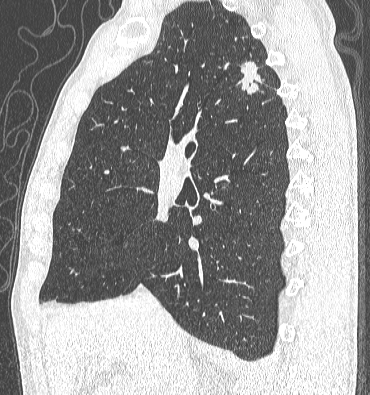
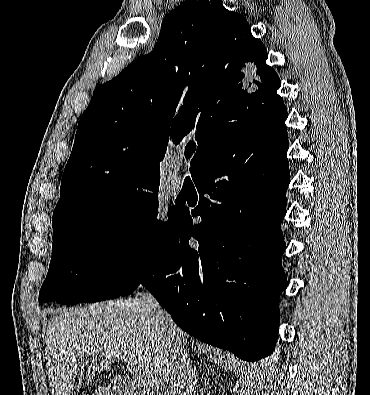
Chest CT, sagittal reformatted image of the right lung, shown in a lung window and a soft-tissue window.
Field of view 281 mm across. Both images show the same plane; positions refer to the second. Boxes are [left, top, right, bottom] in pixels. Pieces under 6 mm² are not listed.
There is a solid nodule within the upper right lung, posteriorly, measuring about 2.9 x 1.6 cm on this plane. Location on the image: [240, 61, 261, 98]. Suspicious for primary lung cancer.